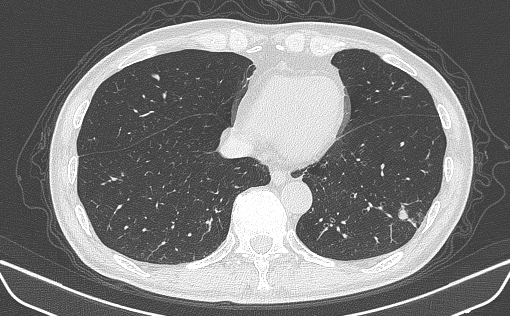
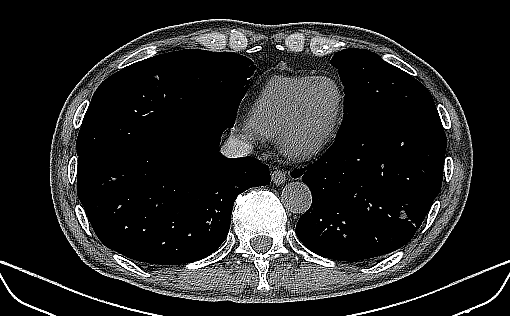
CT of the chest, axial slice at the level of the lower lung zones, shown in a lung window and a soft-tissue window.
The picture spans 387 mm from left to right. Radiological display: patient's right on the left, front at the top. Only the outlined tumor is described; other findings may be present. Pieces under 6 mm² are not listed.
This slice shows a nodule in the lower left lung, surrounded by aerated lung, toward the back, about 17 x 11 mm. Concerning for primary lung cancer.